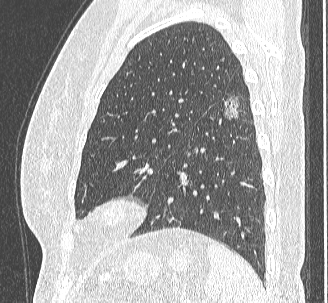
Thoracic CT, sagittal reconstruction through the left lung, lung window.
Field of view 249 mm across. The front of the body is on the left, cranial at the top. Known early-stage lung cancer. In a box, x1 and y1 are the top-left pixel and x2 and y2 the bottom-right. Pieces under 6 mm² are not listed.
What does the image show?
This plane shows a nodule in the mid left lung, surrounded by aerated lung, toward the back, about 20 x 14 mm. This is the known early-stage lung cancer.
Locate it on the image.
Position: x1=223 y1=96 x2=240 y2=120.